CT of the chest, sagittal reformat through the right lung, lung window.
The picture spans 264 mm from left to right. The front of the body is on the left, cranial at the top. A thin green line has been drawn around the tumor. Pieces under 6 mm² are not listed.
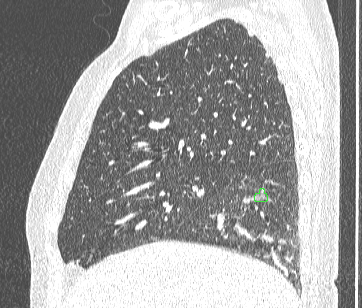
This plane shows a nodule in the lower right lung, surrounded by aerated lung, posteriorly, about 10 x 9 mm. This plane passes near the tumor's edge.